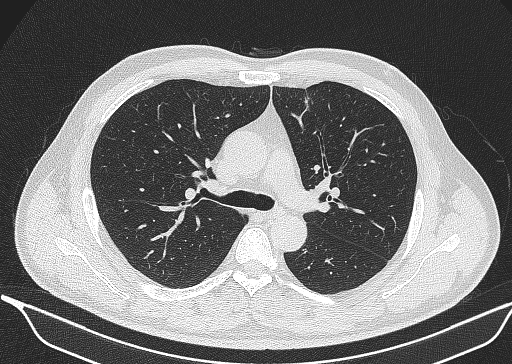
CT of the chest, 5 axial slices from top to bottom, lung window (level -500, width 1400 HU).
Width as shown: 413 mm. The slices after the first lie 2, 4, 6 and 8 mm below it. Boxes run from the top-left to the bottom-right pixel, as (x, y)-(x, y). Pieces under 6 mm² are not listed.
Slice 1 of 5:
Nodule in the left lung, surrounded by aerated lung, anteriorly, about 6 x 6 mm in this plane. The tumor is larger on the slices below. Position: (303, 97)-(310, 104).
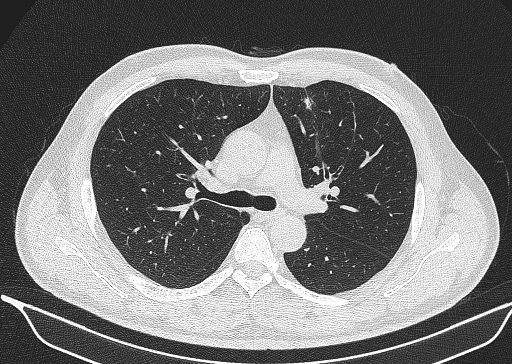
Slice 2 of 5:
At this level it is about 1.4 x 1.0 cm. Its bounding box is (303, 96)-(316, 111).
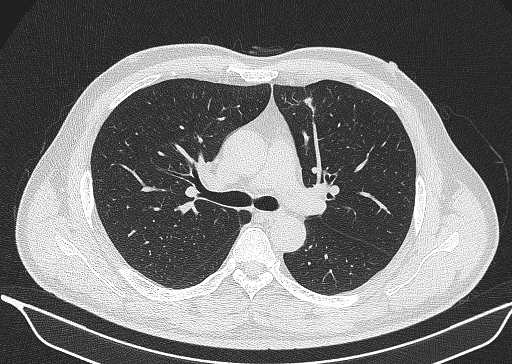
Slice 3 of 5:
At this level it is about 14 by 10 mm. Location on the image: (302, 96)-(316, 111).
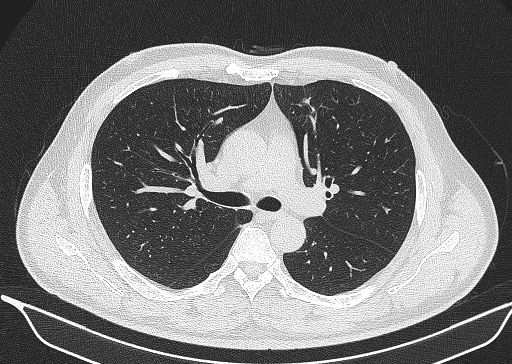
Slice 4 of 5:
At this level it is about 9 by 7 mm. It lies within (301, 96)-(311, 105).
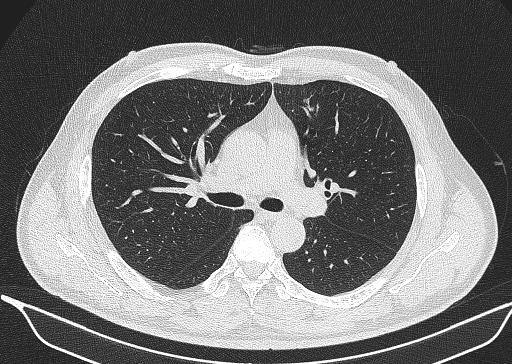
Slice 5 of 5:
A nodule is seen in the mid left lung, surrounded by aerated lung, anteriorly; it measures about 8 by 7 mm here. Its bounding box is (302, 97)-(310, 105).
IMPRESSION: Nodule measuring 14 by 10 mm on its widest slice and 13 mm from top to bottom, volume about 0.7 mL. Suspicious for primary lung cancer.